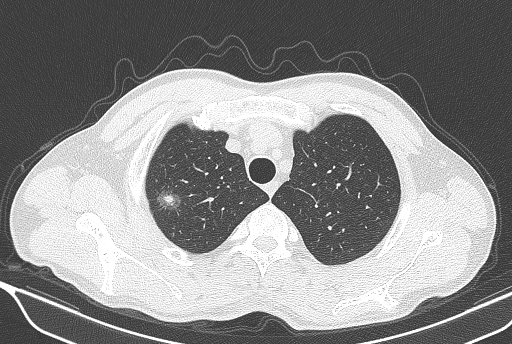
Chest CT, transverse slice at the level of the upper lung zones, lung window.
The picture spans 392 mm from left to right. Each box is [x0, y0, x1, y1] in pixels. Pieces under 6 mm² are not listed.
- Findings: This slice shows a nodule within the upper right lung, with aerated lung around it, about 21 by 15 mm.
- Position: [157, 189, 181, 209].
- Impression: Suspicious for primary lung cancer.